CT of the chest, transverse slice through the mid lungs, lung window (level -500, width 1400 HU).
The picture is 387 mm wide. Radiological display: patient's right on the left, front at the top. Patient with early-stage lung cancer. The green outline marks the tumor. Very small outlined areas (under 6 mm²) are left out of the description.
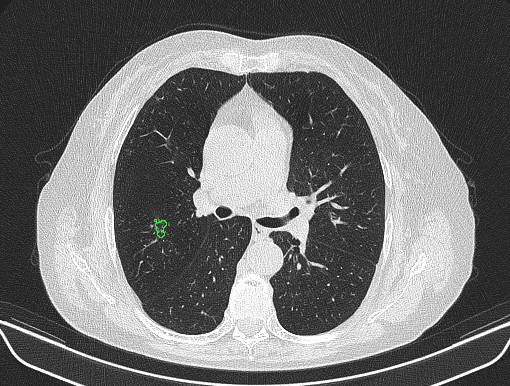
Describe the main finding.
A nodule is seen within the mid right lung, with aerated lung around it; it measures about 12 x 8 mm here. In keeping with the known early-stage lung cancer.